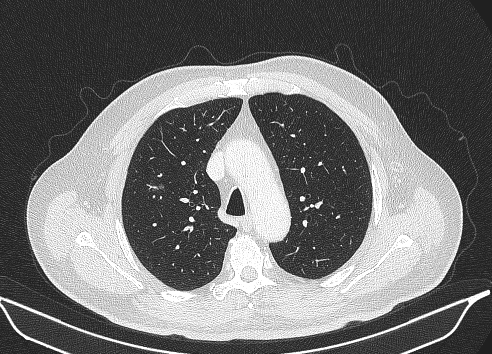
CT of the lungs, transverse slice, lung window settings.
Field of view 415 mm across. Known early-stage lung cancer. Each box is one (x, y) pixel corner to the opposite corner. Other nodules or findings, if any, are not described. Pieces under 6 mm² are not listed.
A nodule is seen within the right lung, with aerated lung around it; it measures about 9 x 5 mm here. The tumor is larger on the slices below. It lies within (153, 184) to (163, 188).